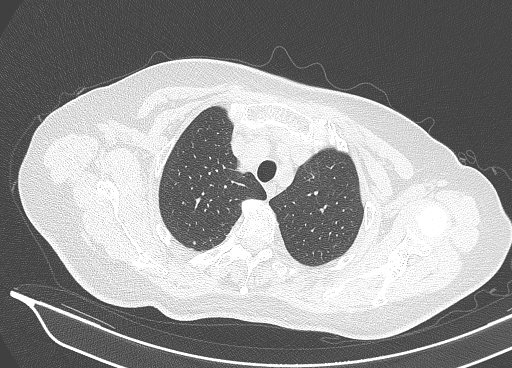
CT of the chest, axial slice through the upper lungs, lung window (level -650, width 1500 HU).
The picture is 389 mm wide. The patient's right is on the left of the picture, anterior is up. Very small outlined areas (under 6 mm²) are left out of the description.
Ground-glass nodule within the upper left lung, with aerated lung around it, about 17 x 13 mm in this plane. Suspicious for primary lung cancer.